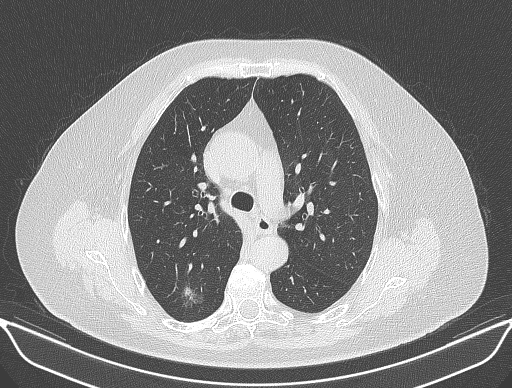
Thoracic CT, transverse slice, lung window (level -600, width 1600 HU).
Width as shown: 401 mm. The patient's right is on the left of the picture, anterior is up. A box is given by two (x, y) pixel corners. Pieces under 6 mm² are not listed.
There is a nodule in the right lung, surrounded by aerated lung, toward the back, measuring about 18 x 12 mm on this slice. Its bounding box is (180, 286)-(201, 304). Suspicious for primary lung cancer.